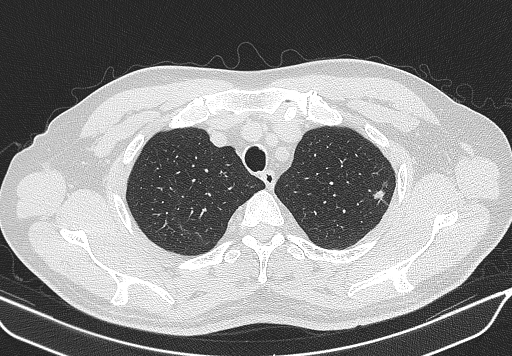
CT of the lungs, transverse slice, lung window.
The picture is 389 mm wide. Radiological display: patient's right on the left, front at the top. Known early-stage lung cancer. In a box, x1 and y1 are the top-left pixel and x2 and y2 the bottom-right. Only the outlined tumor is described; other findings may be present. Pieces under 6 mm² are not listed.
- Findings: There is a solid nodule in the upper left lung, surrounded by aerated lung, measuring about 10 x 9 mm on this slice.
- Position: It lies within x1=374 y1=190 x2=385 y2=200.
- Impression: In keeping with the known early-stage lung cancer.